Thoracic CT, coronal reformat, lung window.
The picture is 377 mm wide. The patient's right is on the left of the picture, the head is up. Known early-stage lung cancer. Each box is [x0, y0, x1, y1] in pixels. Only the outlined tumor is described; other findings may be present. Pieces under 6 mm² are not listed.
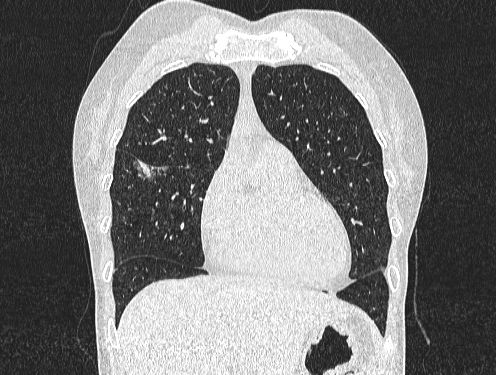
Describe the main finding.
Lesion within the mid right lung, with aerated lung around it, about 2.9 x 1.7 cm in this plane. In keeping with the known early-stage lung cancer.
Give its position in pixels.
Position: [131, 158, 168, 181].